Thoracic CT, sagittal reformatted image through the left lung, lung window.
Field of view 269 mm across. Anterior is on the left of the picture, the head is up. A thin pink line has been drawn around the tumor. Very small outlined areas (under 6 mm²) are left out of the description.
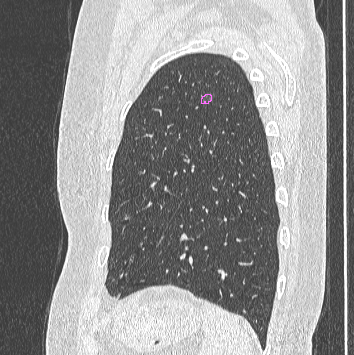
{"findings": "This plane shows a nodule in the left lung, surrounded by aerated lung, about 8 by 6 mm. This plane passes near the tumor's edge."}